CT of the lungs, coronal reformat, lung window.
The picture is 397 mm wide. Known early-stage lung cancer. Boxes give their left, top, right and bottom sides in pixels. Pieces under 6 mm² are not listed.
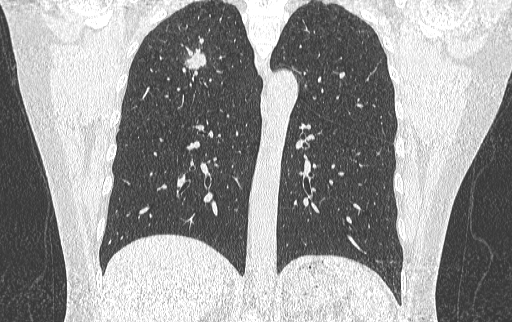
- Findings: Solid nodule within the upper right lung, with aerated lung around it, about 18 by 17 mm in this plane.
- Position: Its bounding box is left=185, top=49, right=206, bottom=71.
- Impression: This is the known early-stage lung cancer.